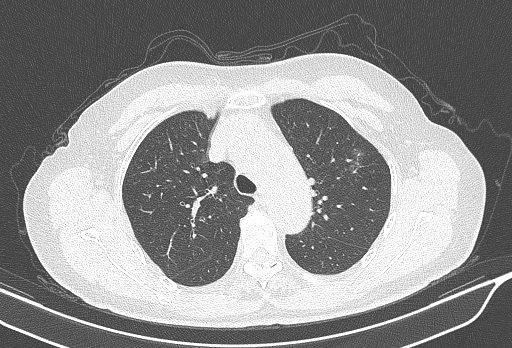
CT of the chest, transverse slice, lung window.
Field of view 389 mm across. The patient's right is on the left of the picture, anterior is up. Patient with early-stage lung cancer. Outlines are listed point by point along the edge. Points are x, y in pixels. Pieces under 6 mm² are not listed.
This slice shows a nodule within the left lung, with aerated lung around it, about 20 by 14 mm. Its outline runs through 358,150 361,152 364,158 361,161 362,165 358,170 360,173 356,175 350,171 348,164 349,162 347,158 353,153 355,154. This is the known early-stage lung cancer.